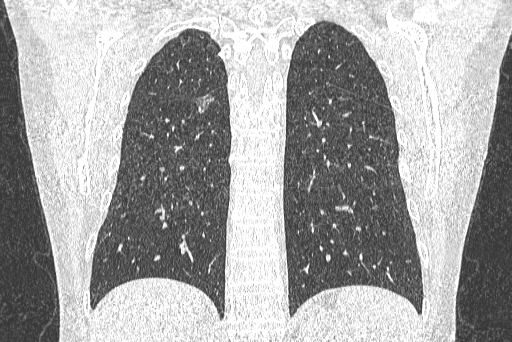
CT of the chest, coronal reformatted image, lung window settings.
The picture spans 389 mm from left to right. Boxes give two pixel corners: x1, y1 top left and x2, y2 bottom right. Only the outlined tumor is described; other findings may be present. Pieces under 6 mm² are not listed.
Nodule in the right lung, surrounded by aerated lung, about 16 by 13 mm in this plane. Location on the image: x1=195 y1=96 x2=213 y2=112. Suspicious for primary lung cancer.